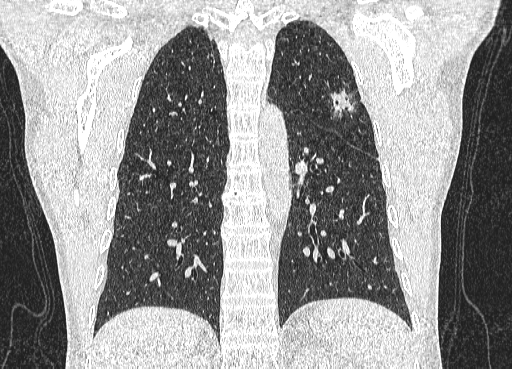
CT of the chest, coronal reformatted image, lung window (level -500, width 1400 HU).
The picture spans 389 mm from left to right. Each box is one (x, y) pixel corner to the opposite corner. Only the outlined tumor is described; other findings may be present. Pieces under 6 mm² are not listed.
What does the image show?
A nodule is seen in the left lung, surrounded by aerated lung; it measures about 28 x 25 mm here. Concerning for primary lung cancer.
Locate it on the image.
It lies within (330, 87) to (357, 117).